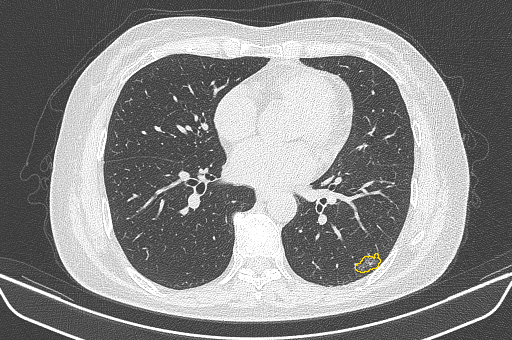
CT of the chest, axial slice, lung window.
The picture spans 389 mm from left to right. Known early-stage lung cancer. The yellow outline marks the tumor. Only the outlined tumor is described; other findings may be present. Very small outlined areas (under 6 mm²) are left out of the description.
There is a ground-glass nodule in the left lung, toward the back, measuring about 20 x 11 mm on this slice. This is the known early-stage lung cancer.